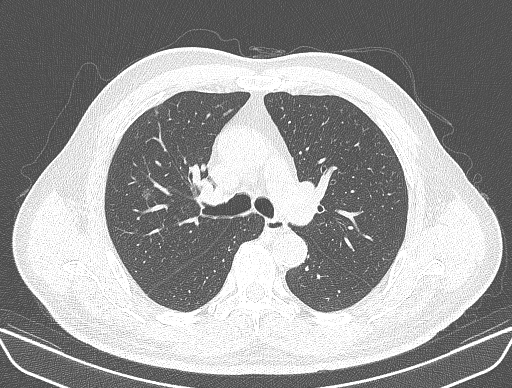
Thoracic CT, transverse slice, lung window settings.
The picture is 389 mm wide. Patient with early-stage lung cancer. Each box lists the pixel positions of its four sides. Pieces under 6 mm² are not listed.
On this image: A pure ground-glass nodule is seen in the right lung, surrounded by aerated lung; it measures about 11 by 11 mm here. Location on the image: left=141, top=187, right=154, bottom=200.
IMPRESSION: In keeping with the known early-stage lung cancer.